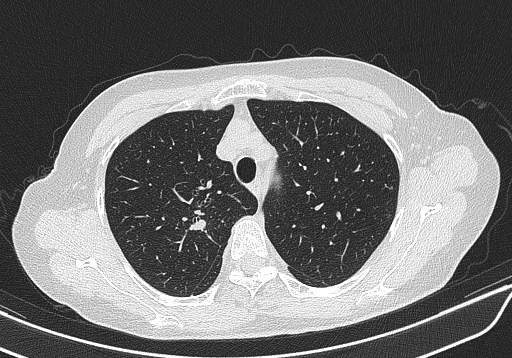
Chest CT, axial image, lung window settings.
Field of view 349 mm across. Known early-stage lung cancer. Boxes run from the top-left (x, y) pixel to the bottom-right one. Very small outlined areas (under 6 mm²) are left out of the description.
On this image: Nodule within the upper right lung, about 13 by 9 mm in this plane. The tumor is larger on the slices above. Location on the image: (190, 218) to (206, 231).